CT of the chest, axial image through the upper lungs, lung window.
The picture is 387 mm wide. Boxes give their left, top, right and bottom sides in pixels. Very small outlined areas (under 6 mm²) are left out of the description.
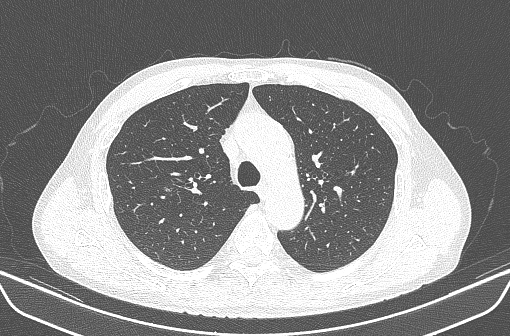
A nodule is seen in the upper right lung, surrounded by aerated lung; it measures about 14 by 9 mm here. It lies within left=164, top=184, right=181, bottom=194. Primary lung cancer should be considered.